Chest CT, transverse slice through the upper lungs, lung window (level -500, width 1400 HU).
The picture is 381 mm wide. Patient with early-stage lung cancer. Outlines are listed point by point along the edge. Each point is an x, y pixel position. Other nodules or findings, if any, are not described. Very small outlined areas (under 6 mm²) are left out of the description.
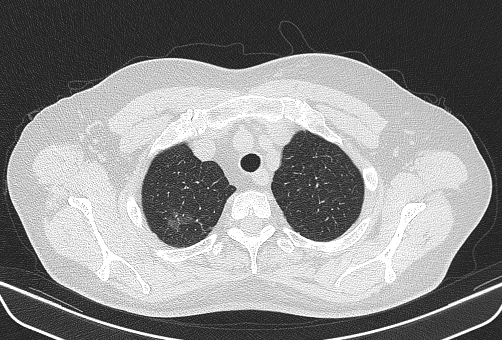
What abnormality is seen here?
There is a nodule within the upper right lung, with aerated lung around it, posteriorly, measuring about 2.0 x 1.7 cm on this slice. This is the known early-stage lung cancer.
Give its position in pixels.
Its outline runs through (184, 210) (187, 210) (188, 214) (193, 218) (192, 222) (188, 225) (186, 224) (182, 232) (176, 232) (169, 223) (168, 218) (177, 212) (182, 215).